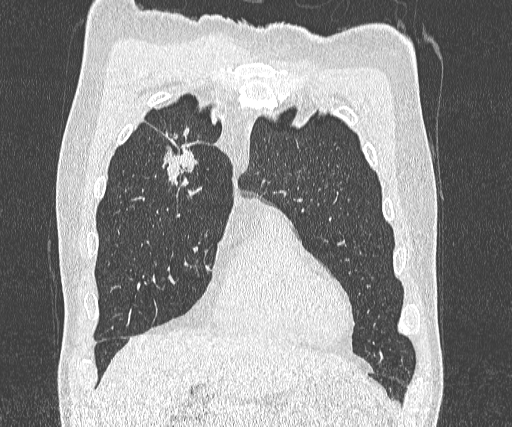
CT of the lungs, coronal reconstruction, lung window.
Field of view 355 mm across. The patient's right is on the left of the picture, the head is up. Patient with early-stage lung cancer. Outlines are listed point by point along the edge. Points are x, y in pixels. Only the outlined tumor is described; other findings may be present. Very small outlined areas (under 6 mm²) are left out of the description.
Solid mass within the mid right lung, with aerated lung around it, about 3.7 x 2.5 cm in this plane. Its outline runs through 170,136 193,140 189,147 196,163 192,169 192,175 186,177 186,185 184,186 181,185 180,178 177,179 176,184 171,184 168,181 169,173 164,163 164,156 167,151 176,150 176,147 168,140. In keeping with the known early-stage lung cancer.